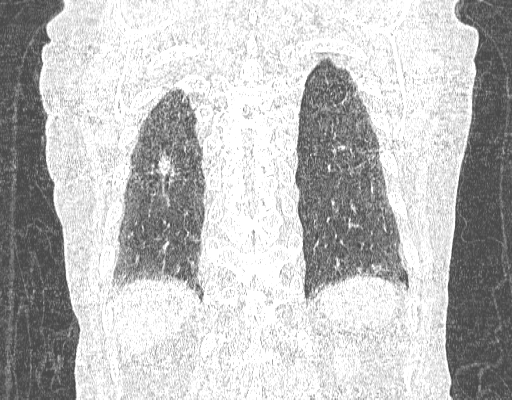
Chest CT, coronal reformatted image, lung window settings.
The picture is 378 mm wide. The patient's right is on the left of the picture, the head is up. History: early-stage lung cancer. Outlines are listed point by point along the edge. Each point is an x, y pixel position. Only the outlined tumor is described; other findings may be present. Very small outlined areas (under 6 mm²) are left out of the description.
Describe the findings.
This plane shows a solid nodule in the right lung, surrounded by aerated lung, about 12 x 12 mm. This is the known early-stage lung cancer.
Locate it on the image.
Its outline runs through 165,157 170,158 171,167 169,170 160,170 159,160 160,158.